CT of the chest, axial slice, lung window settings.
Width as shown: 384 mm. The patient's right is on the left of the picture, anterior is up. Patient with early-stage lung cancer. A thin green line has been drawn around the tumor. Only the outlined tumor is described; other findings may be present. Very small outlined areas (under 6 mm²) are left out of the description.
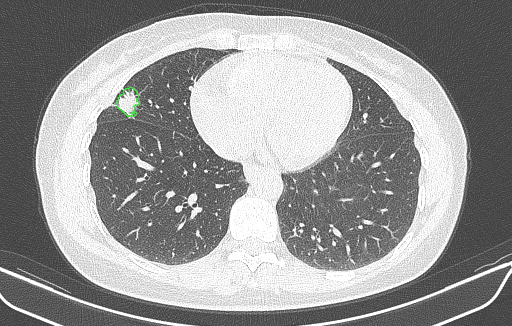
This slice shows a solid nodule in the lower right lung, surrounded by aerated lung, anteriorly, about 2.1 x 1.6 cm. This is the known early-stage lung cancer.